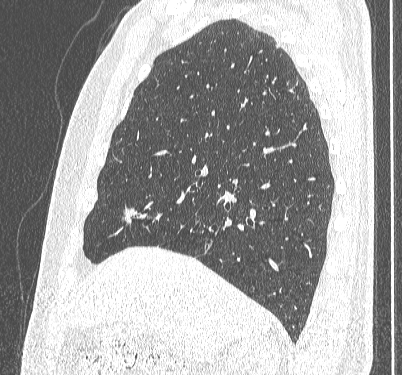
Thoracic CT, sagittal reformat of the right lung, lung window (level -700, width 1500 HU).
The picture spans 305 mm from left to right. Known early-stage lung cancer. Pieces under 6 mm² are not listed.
FINDINGS: A nodule is seen in the right lung, surrounded by aerated lung, toward the front; it measures about 21 by 16 mm here.
IMPRESSION: This is the known early-stage lung cancer.